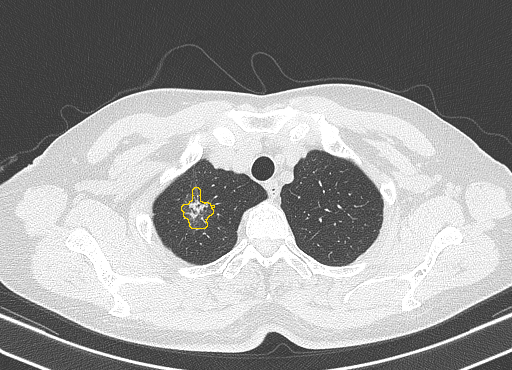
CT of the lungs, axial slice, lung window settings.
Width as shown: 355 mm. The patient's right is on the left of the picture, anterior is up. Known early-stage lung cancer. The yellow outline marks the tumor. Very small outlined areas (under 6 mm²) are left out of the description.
Nodule in the upper right lung, surrounded by aerated lung, about 2.8 x 2.1 cm in this plane. In keeping with the known early-stage lung cancer.